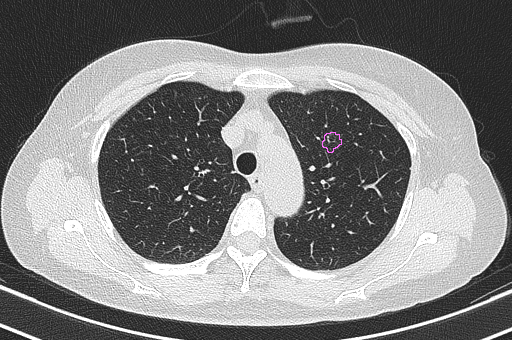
Chest CT, axial image through the upper lungs, lung window settings.
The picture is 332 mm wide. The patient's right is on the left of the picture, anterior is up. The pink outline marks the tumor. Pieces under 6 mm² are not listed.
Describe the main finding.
A nodule is seen within the upper left lung, with aerated lung around it; it measures about 13 x 11 mm here. Primary lung cancer should be considered.